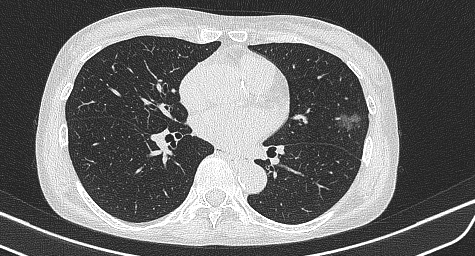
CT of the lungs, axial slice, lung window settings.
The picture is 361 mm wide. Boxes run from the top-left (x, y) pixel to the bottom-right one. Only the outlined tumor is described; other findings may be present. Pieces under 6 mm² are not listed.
Description: There is a nodule in the mid left lung, surrounded by aerated lung, measuring about 1.9 x 1.7 cm on this slice. It lies within (337, 112) to (361, 132).
Impression: Suspicious for primary lung cancer.